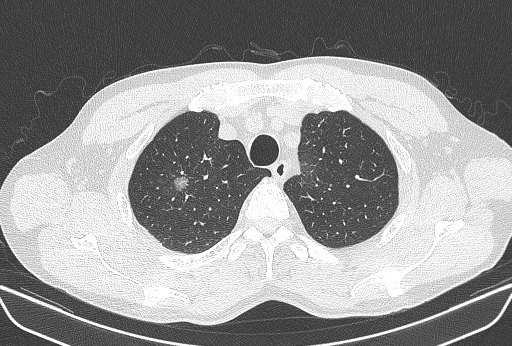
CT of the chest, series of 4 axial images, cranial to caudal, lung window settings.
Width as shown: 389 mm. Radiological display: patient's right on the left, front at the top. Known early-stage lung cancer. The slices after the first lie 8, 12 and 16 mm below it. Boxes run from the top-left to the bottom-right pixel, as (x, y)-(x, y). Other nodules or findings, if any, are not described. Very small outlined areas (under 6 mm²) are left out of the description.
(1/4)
This slice shows a nodule in the upper right lung, surrounded by aerated lung, about 14 by 13 mm. Its bounding box is (173, 175)-(189, 191).
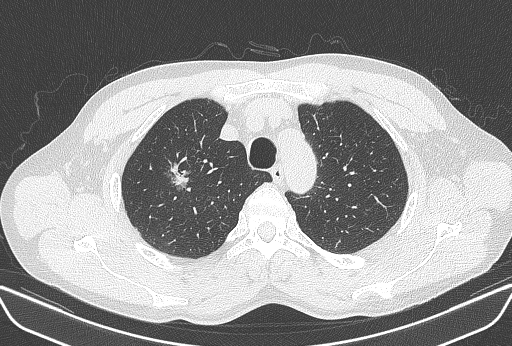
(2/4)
At this level it is about 2.0 x 1.7 cm. Location on the image: (169, 168)-(189, 192).
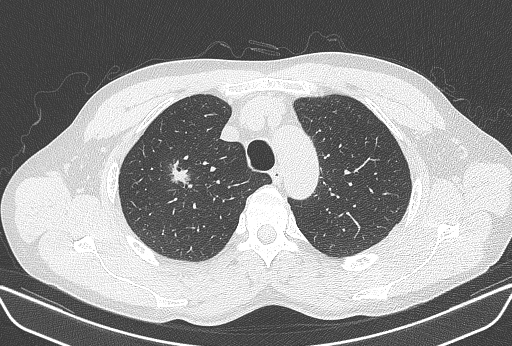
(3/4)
At this level it is about 2.2 x 1.5 cm. Location on the image: (168, 164)-(190, 187).
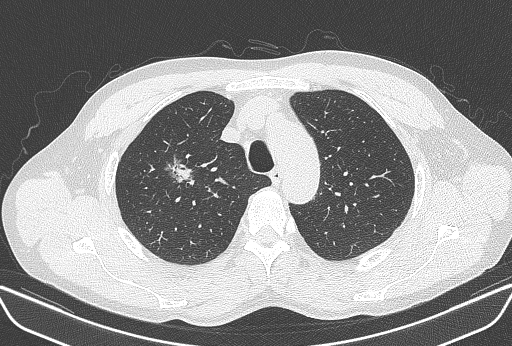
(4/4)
At this level it is about 25 x 16 mm. Position: (166, 161)-(195, 182).
Impression: Nodule measuring 2.5 x 1.6 cm on its widest slice and 24 mm from top to bottom, volume about 4.4 mL. In keeping with the known early-stage lung cancer.